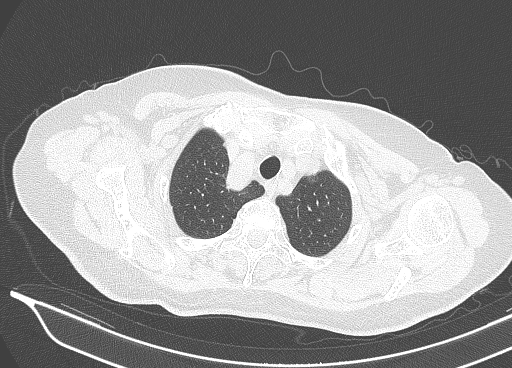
CT of the chest, axial slice at the level of the upper lung zones, lung window settings.
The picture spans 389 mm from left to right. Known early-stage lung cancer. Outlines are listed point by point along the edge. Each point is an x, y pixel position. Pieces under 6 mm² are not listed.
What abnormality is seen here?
Nodule in the upper left lung, about 6 by 5 mm in this plane. The tumor is larger on the slices below.
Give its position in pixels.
Its outline runs through 312,177 316,180 313,183 309,180.